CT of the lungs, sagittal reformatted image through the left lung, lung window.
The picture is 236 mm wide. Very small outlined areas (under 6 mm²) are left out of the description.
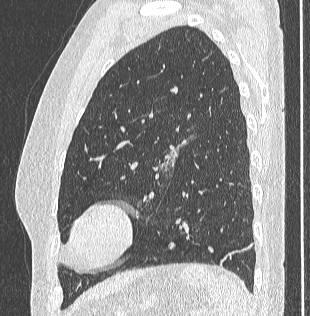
A nodule is seen within the left lung, with aerated lung around it; it measures about 22 x 12 mm here. Suspicious for primary lung cancer.